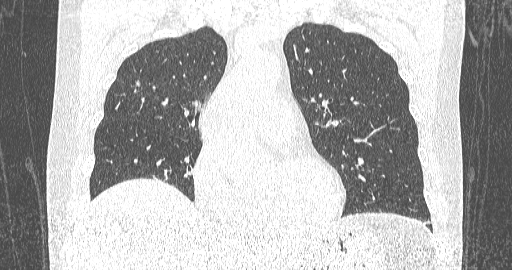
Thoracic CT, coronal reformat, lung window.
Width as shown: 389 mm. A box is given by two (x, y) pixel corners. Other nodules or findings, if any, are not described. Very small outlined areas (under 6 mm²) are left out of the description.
This plane shows a nodule in the right lung, surrounded by aerated lung, about 8 x 5 mm. Only the margin of the tumor lies in this plane. Its bounding box is (135, 80)-(141, 89).